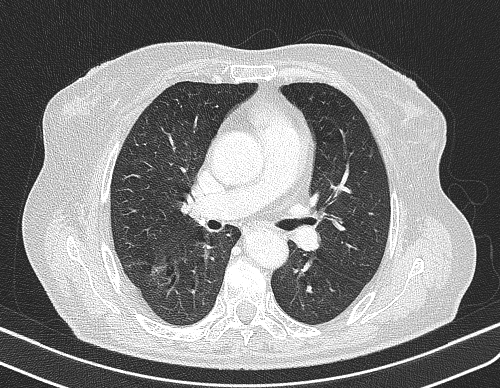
CT of the chest, series of 4 axial images, cranial to caudal, lung window (level -500, width 1400 HU).
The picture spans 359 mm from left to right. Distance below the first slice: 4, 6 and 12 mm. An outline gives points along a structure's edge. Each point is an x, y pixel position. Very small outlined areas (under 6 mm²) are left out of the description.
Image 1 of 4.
A nodule is seen in the mid right lung, surrounded by aerated lung, toward the back; it measures about 9 by 6 mm here. The tumor is larger on the slices below. Its edge follows 152,267 159,269 160,272 162,269 161,275 158,275 157,271 152,270.
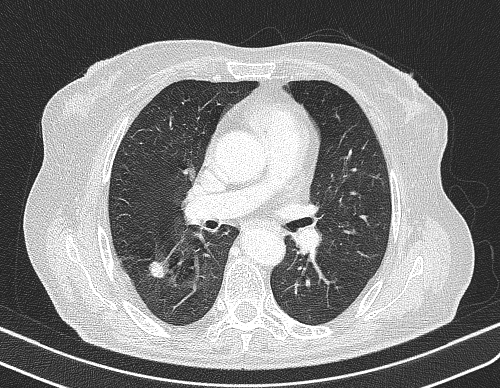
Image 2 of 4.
It measures about 16 by 14 mm on this slice.
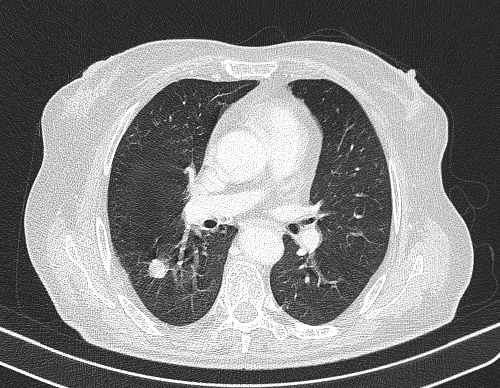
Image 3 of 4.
It measures about 18 x 16 mm on this slice.
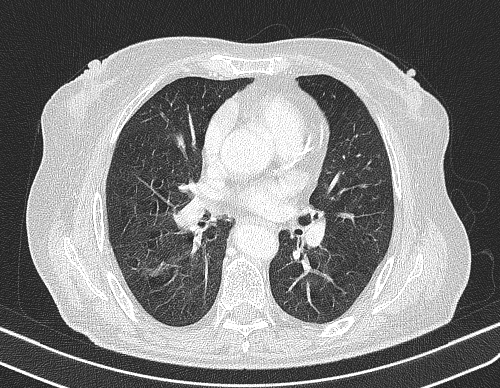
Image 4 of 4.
At this level it is about 1.5 x 1.1 cm.
Conclusion: Solid nodule measuring 18 by 16 mm on its widest slice and 14 mm from top to bottom, volume about 1.7 mL. Concerning for primary lung cancer.